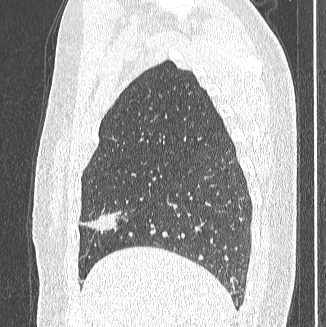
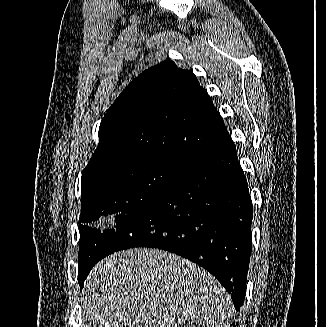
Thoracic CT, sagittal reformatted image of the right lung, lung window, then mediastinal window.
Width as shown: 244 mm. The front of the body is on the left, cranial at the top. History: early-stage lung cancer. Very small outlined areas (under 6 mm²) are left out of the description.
- Findings: A solid nodule is seen within the lower right lung, with aerated lung around it, anteriorly; it measures about 24 x 16 mm here.
- Impression: This is the known early-stage lung cancer.